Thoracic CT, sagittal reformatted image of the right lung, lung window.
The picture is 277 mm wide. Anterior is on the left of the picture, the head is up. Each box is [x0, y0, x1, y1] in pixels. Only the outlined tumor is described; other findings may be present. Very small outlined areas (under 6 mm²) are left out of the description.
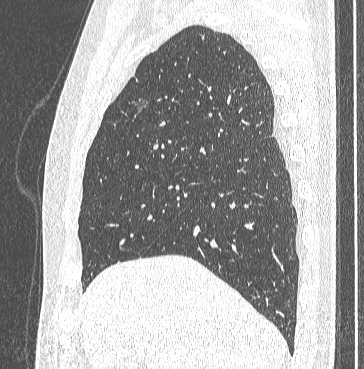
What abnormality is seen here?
There is a pure ground-glass nodule within the right lung, with aerated lung around it, anteriorly, measuring about 15 by 11 mm on this plane. Concerning for primary lung cancer.
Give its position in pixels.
It lies within [135, 97, 150, 112].